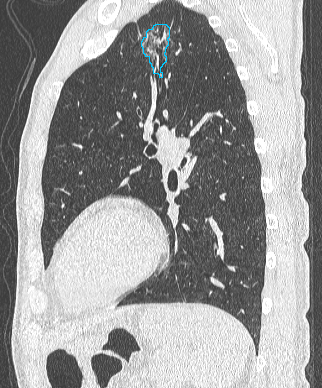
CT of the chest, sagittal reformatted image of the left lung, lung window settings.
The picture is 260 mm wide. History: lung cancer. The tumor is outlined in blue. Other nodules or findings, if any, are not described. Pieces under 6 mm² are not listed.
- Findings: There is a mass in the upper left lung, surrounded by aerated lung, measuring about 42 by 21 mm on this plane.
- Impression: In keeping with the known lung cancer.